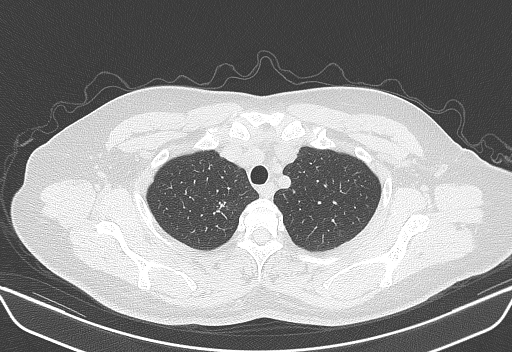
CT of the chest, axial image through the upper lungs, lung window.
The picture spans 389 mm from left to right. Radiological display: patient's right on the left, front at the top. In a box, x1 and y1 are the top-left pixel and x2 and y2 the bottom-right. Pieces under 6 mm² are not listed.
There is a nodule in the upper right lung, measuring about 9 by 7 mm on this slice. The tumor is larger on the slices above. Location on the image: x1=219 y1=202 x2=230 y2=210.